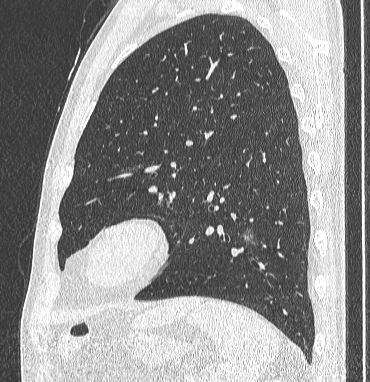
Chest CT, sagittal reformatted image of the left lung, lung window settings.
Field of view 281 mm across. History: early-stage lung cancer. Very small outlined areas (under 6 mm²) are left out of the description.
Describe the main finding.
This plane shows a nodule within the lower left lung, with aerated lung around it, toward the back, about 1.6 x 1.5 cm. In keeping with the known early-stage lung cancer.